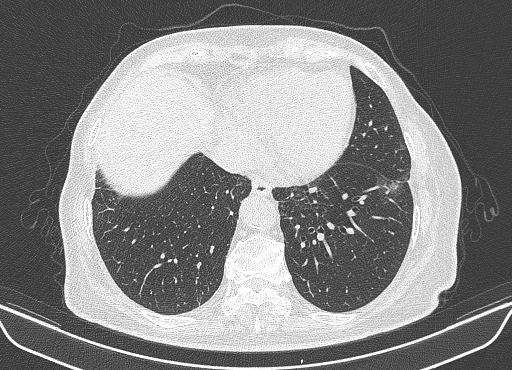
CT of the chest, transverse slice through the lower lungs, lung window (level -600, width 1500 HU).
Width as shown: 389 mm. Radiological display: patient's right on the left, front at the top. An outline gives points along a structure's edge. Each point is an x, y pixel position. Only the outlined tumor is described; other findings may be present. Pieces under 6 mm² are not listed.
There is a nodule in the lower left lung, surrounded by aerated lung, measuring about 2.4 x 2.0 cm on this slice. Outline: 380,177 386,178 388,180 390,178 393,180 396,178 405,184 396,196 397,199 395,201 390,203 387,199 384,200 378,193 375,184 378,178. Concerning for primary lung cancer.